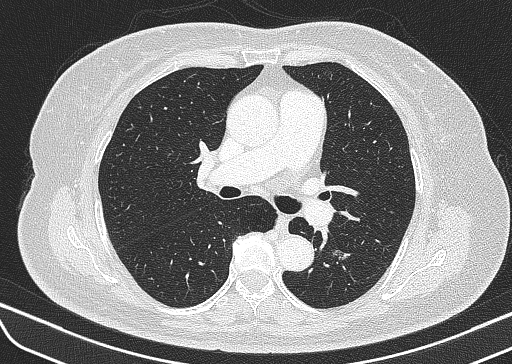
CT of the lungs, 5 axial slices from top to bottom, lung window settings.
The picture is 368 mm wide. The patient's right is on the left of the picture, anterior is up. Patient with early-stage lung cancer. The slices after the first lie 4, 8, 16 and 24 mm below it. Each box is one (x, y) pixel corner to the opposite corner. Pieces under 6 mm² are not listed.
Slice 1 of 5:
This slice shows a nodule in the mid left lung, surrounded by aerated lung, posteriorly, about 15 by 8 mm. This slice lies near the upper end of the tumor. It lies within (333, 250) to (352, 260).
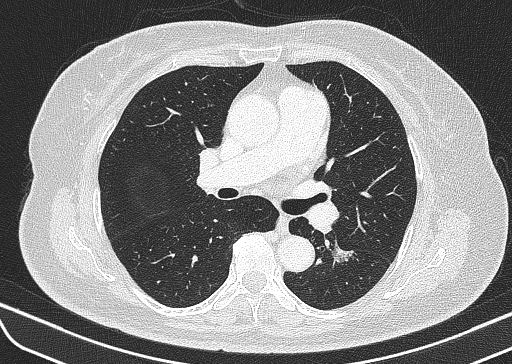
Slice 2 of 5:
It measures about 1.7 x 1.4 cm on this slice.
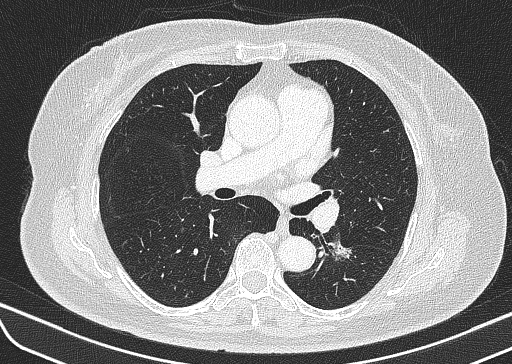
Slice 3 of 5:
At this level it is about 1.9 x 1.8 cm.
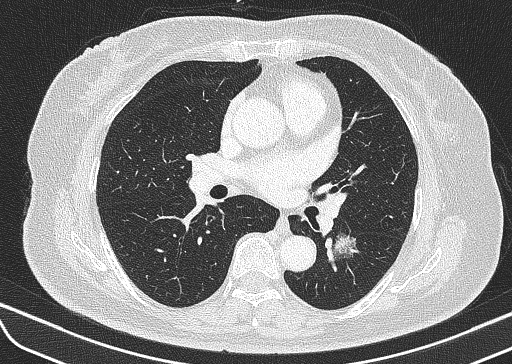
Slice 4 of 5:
The nodule measures about 25 x 20 mm here.
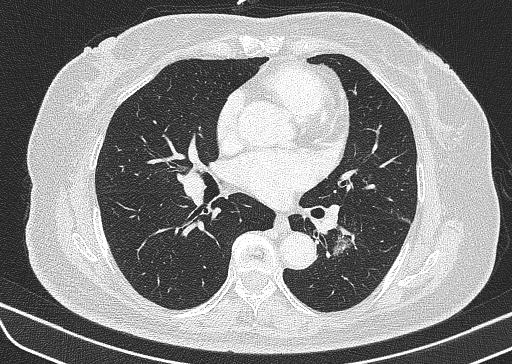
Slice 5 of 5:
At this level it is about 22 x 16 mm.
Conclusion: Nodule measuring 25 x 20 mm on its widest slice and 30 mm from top to bottom, volume about 6.2 mL. This is the known early-stage lung cancer.